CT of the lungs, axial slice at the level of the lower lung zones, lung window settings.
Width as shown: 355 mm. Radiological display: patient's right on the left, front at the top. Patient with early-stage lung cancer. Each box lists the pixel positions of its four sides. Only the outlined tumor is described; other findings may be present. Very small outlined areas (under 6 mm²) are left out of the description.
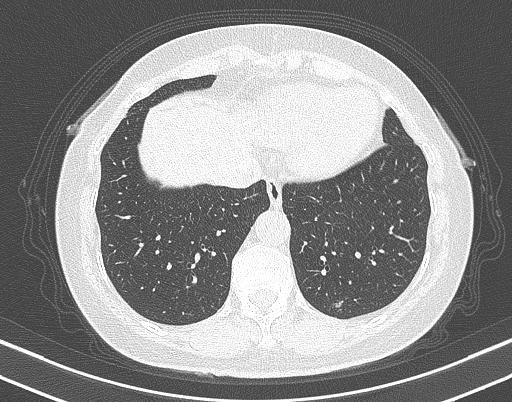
Findings: Nodule within the lower left lung, with aerated lung around it, toward the back, about 7 by 6 mm in this plane. This slice lies near the upper end of the tumor. Its bounding box is left=333, top=302, right=342, bottom=309.